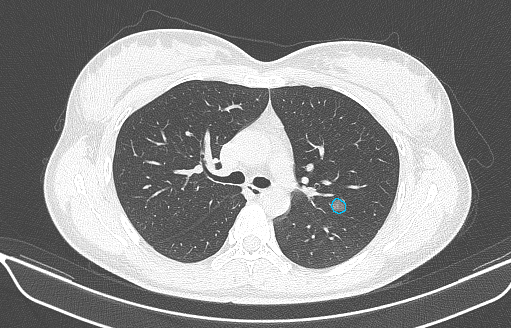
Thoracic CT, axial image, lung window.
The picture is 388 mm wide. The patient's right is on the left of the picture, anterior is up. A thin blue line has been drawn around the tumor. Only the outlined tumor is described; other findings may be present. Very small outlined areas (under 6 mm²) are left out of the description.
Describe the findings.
Nodule within the left lung, with aerated lung around it, about 11 by 10 mm in this plane. Suspicious for primary lung cancer.